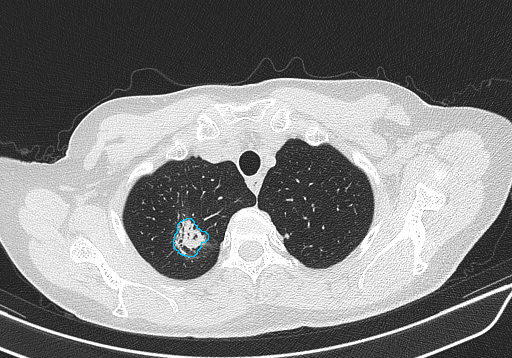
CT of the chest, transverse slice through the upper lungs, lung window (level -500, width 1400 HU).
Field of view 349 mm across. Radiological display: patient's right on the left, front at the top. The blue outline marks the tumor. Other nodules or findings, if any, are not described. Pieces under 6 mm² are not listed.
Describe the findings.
A solid nodule is seen in the upper right lung; it measures about 26 by 24 mm here. Concerning for primary lung cancer.